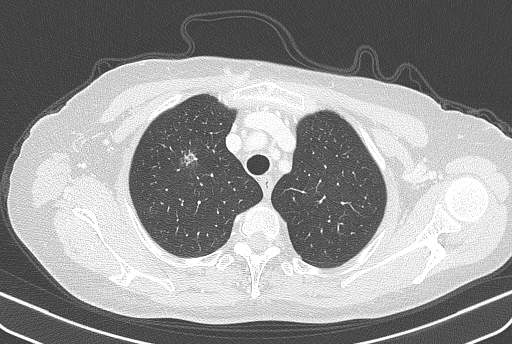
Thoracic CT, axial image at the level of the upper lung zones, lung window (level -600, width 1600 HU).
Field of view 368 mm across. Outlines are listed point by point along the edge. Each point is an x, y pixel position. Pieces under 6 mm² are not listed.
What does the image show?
This slice shows a nodule within the upper right lung, with aerated lung around it, about 16 x 14 mm. Primary lung cancer should be considered.
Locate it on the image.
Outline: 181,151 184,152 196,151 199,153 199,155 196,157 197,159 196,162 189,167 183,165 179,160 179,153.